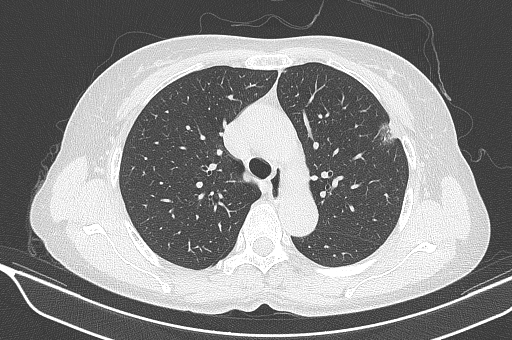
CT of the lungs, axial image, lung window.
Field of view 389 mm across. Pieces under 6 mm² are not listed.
On this image: A nodule is seen within the upper left lung; it measures about 20 by 17 mm here.
Summary: Primary lung cancer should be considered.